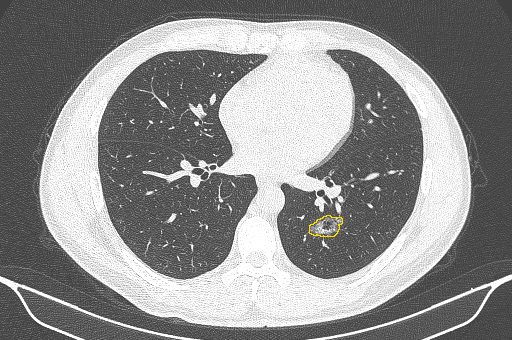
Chest CT, axial image at the level of the middle lung zones, lung window (level -650, width 1500 HU).
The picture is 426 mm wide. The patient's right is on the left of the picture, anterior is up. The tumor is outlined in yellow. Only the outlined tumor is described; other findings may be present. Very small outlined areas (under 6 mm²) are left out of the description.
{"findings": "This slice shows a nodule in the mid left lung, surrounded by aerated lung, toward the back, about 29 by 18 mm.", "impression": "Primary lung cancer should be considered."}